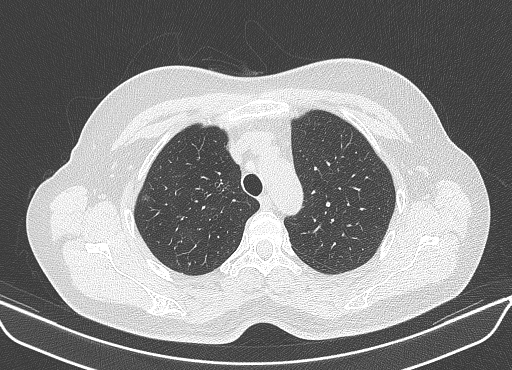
CT of the chest, axial slice, lung window settings.
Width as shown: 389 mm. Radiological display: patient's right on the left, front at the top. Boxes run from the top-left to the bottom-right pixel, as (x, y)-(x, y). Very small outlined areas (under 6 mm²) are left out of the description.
Nodule within the upper right lung, with aerated lung around it, about 11 x 4 mm in this plane. The tumor is larger on the slices above. It lies within (169, 174)-(182, 178).